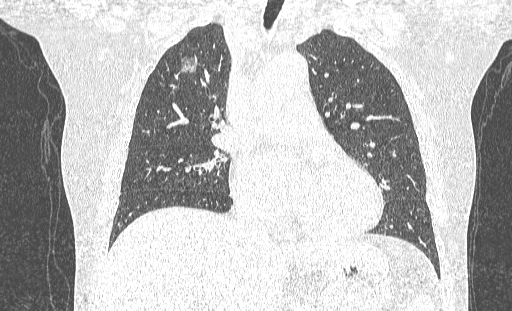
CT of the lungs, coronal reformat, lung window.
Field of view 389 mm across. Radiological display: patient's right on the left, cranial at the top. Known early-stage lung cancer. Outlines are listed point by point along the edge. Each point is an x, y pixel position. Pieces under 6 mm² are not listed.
A nodule is seen in the upper right lung, surrounded by aerated lung; it measures about 16 x 14 mm here. Its edge follows 182,55 187,55 188,58 193,58 193,61 196,63 196,69 192,71 191,73 188,70 181,71. In keeping with the known early-stage lung cancer.